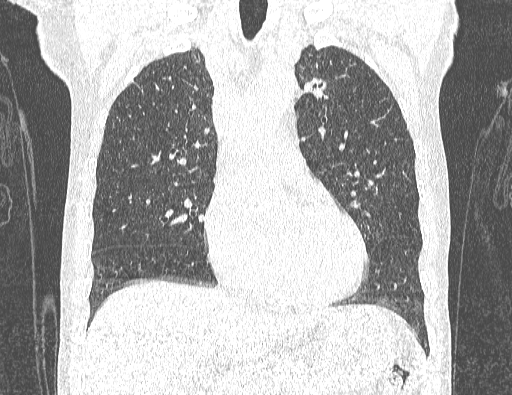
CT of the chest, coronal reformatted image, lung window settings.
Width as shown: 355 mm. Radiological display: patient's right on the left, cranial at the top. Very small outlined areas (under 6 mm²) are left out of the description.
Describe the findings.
A nodule is seen in the upper left lung, surrounded by aerated lung; it measures about 19 x 16 mm here. Concerning for primary lung cancer.